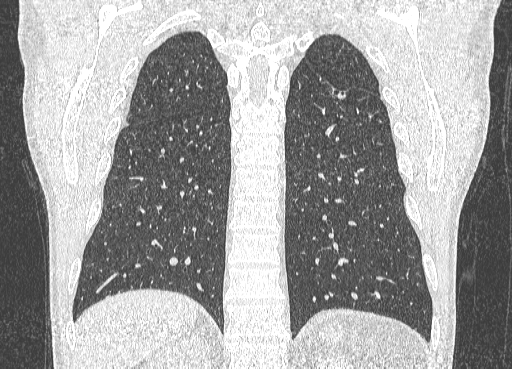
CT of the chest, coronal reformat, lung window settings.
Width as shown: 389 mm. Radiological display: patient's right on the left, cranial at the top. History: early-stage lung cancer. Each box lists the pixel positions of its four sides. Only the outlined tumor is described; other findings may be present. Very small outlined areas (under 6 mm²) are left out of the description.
Findings: There is a nodule within the upper left lung, with aerated lung around it, measuring about 1.6 x 1.2 cm on this plane. It lies within left=328, top=87, right=346, bottom=99.
Impression: In keeping with the known early-stage lung cancer.